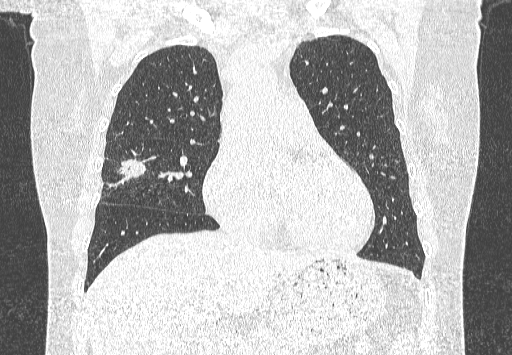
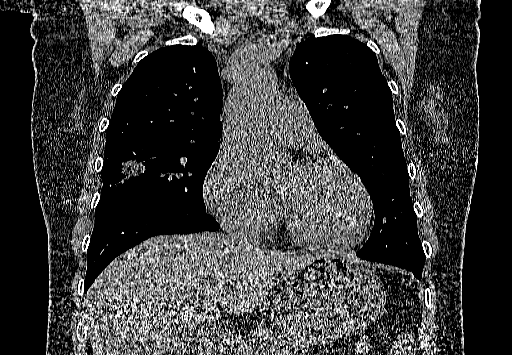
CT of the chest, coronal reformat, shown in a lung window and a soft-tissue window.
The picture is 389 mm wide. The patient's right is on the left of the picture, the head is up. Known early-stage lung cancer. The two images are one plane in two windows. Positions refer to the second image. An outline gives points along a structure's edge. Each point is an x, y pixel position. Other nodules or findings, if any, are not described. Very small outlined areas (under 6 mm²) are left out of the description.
There is a solid nodule within the mid right lung, with aerated lung around it, measuring about 21 by 19 mm on this plane. Its outline runs through (130, 157) (140, 159) (143, 162) (144, 166) (144, 173) (140, 177) (138, 177) (136, 181) (134, 182) (124, 181) (120, 173) (120, 167) (122, 163) (125, 161) (126, 158). This is the known early-stage lung cancer.